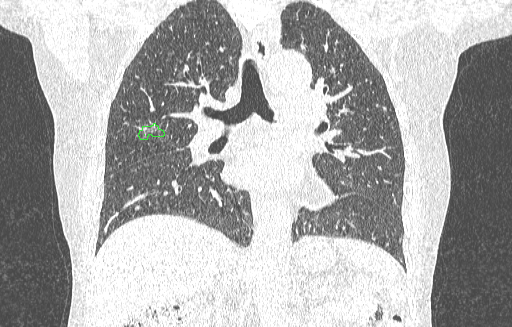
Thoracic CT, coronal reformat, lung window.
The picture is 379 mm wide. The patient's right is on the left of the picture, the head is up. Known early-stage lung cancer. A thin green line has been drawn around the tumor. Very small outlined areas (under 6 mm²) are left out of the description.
On this image: There is a nodule in the mid right lung, surrounded by aerated lung, measuring about 19 x 11 mm on this plane.
Summary: In keeping with the known early-stage lung cancer.